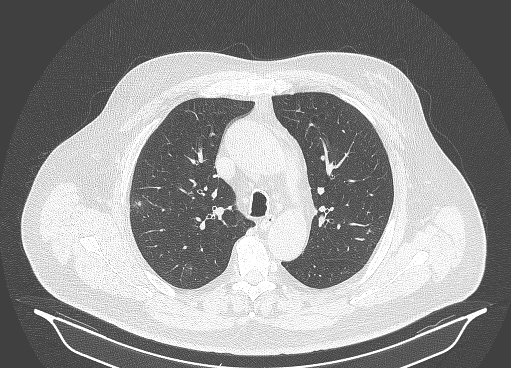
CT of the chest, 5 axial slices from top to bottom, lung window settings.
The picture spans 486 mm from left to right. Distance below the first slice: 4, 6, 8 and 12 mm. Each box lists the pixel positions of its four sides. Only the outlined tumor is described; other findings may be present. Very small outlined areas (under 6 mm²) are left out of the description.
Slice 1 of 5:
There is a nodule within the upper right lung, with aerated lung around it, measuring about 13 x 8 mm on this slice. The tumor is larger on the slices below. Its bounding box is left=132, top=199, right=143, bottom=209.
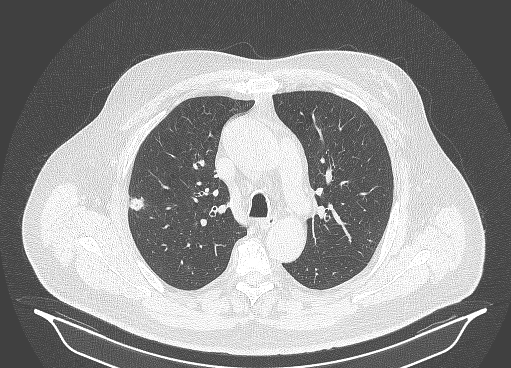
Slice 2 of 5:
Solid nodule within the right lung, about 18 x 17 mm in this plane.
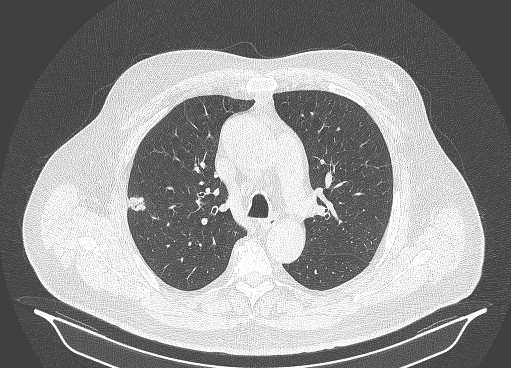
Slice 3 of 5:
It measures about 19 x 17 mm on this slice.
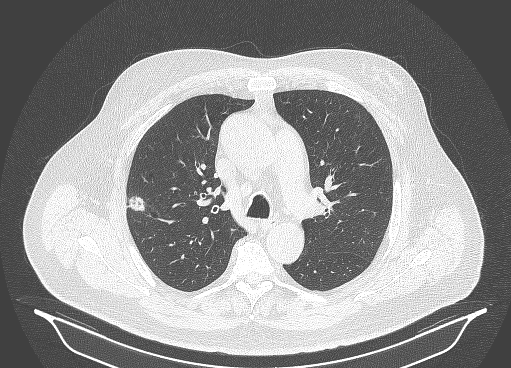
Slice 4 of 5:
Solid nodule within the right lung, with aerated lung around it, about 19 by 18 mm in this plane.
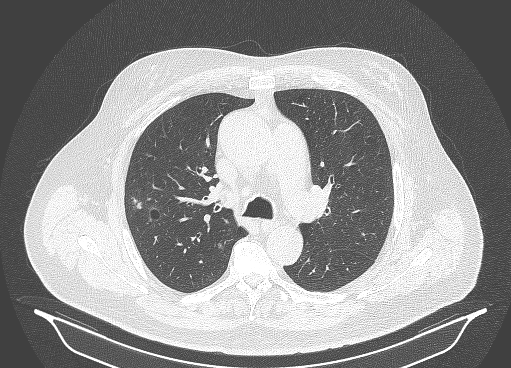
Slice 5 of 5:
At this level it is about 15 by 14 mm. Position: left=131, top=197, right=145, bottom=210.
Summary: The solid nodule measures 1.9 x 1.8 cm at its widest and spans 16 mm craniocaudally. Concerning for primary lung cancer.